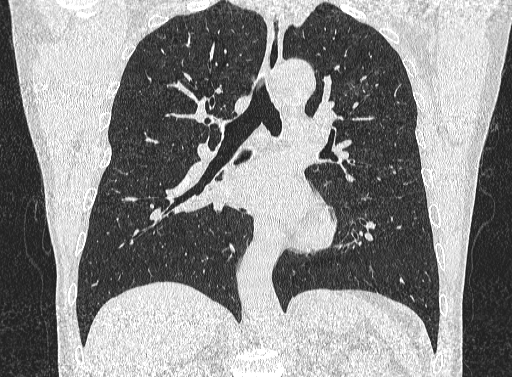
Chest CT, coronal reformat, lung window settings.
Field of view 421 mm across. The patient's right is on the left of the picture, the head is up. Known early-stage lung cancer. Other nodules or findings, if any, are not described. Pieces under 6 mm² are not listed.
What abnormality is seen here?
There is a nodule within the upper left lung, with aerated lung around it, measuring about 16 by 13 mm on this plane. In keeping with the known early-stage lung cancer.